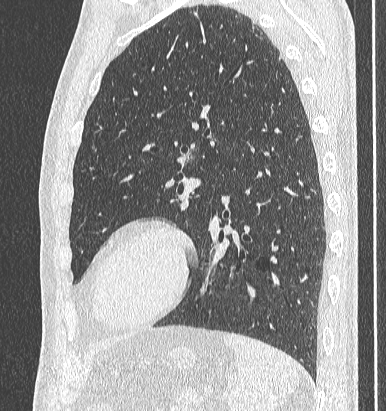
CT of the chest, sagittal reformatted image through the left lung, lung window settings.
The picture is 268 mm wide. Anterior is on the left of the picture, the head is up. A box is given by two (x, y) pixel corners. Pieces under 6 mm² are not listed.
FINDINGS: Ground-glass nodule in the mid left lung, surrounded by aerated lung, about 18 by 12 mm in this plane. Position: (182, 146)-(200, 166).
Impression: Suspicious for primary lung cancer.